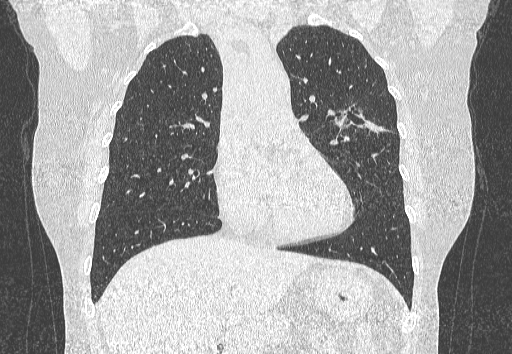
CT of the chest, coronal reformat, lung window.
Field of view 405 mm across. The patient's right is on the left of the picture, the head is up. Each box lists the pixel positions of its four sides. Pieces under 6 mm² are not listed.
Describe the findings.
Lesion in the mid left lung, surrounded by aerated lung, about 30 x 23 mm in this plane. Suspicious for primary lung cancer.
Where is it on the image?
It lies within left=334, top=102, right=370, bottom=128.